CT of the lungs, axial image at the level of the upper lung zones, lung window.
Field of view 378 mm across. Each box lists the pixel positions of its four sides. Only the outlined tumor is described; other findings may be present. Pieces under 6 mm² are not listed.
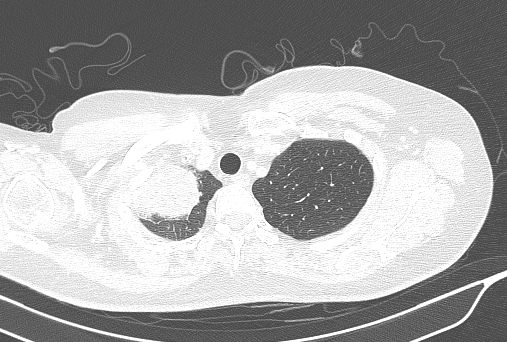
- Findings: Two separate areas of tumor are outlined on this slice. The tumor lies within the upper right lung. Part 1 measures about 48 by 42 mm. Part 2 measures about 8 x 2 mm.
- Position: Part 1. Its bounding box is left=139, top=165, right=202, bottom=219. Part 2. Location on the image: left=135, top=203, right=137, bottom=212.
- Impression: Concerning for primary lung cancer.